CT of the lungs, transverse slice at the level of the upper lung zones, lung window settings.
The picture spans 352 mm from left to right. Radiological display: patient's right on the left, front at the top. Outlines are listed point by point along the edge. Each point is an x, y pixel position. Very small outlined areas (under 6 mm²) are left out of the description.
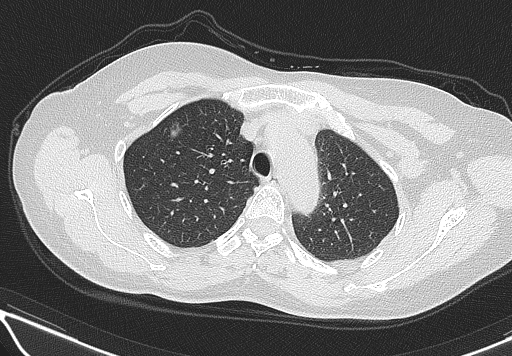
{"findings": "A nodule is seen within the upper right lung, with aerated lung around it, anteriorly; it measures about 11 by 8 mm here.", "position": "175,123 178,123 178,125 181,126 181,129 178,134 173,137 170,133 172,124.", "impression": "Suspicious for primary lung cancer."}